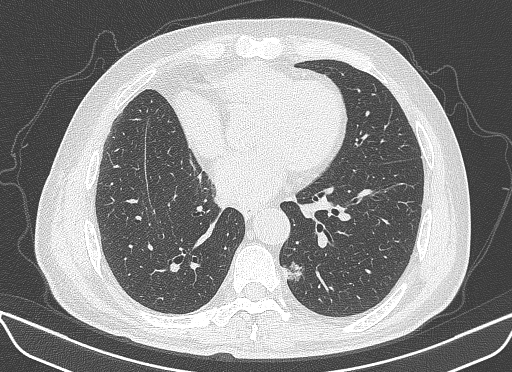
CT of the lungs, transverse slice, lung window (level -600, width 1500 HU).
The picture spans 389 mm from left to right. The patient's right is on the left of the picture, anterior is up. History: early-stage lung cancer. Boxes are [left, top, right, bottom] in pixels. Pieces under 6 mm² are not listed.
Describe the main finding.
A nodule is seen in the lower left lung, posteriorly; it measures about 17 x 14 mm here. This is the known early-stage lung cancer.
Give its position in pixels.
Location on the image: [285, 264, 305, 280].